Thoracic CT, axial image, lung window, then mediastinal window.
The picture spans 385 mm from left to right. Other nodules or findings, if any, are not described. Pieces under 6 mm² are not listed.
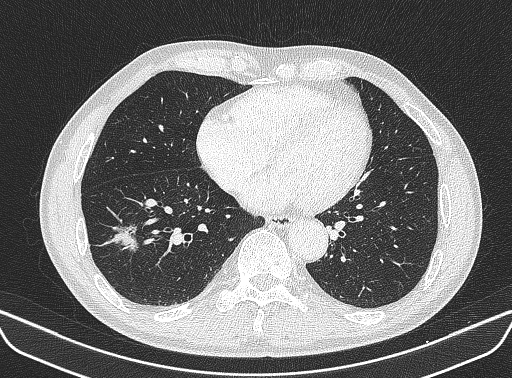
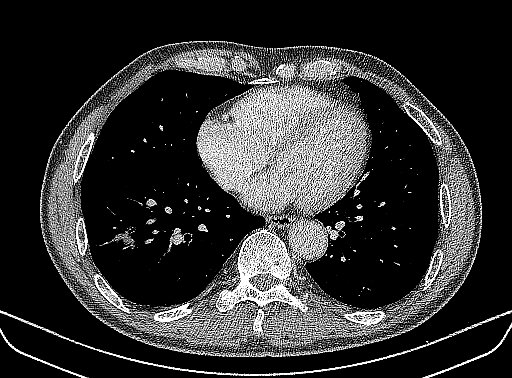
- Findings: This slice shows a solid nodule in the lower right lung, surrounded by aerated lung, posteriorly, about 2.1 x 2.0 cm.
- Impression: Suspicious for primary lung cancer.